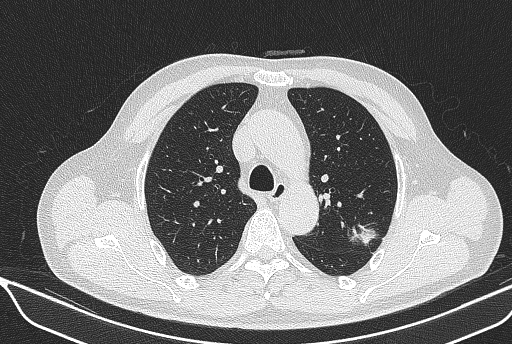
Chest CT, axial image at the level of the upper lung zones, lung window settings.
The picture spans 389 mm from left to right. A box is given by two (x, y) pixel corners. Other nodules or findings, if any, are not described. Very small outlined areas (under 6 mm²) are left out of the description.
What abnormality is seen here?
A nodule is seen in the upper left lung, surrounded by aerated lung, toward the back; it measures about 25 by 18 mm here. Primary lung cancer should be considered.
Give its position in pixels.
Location on the image: (345, 224)-(375, 245).